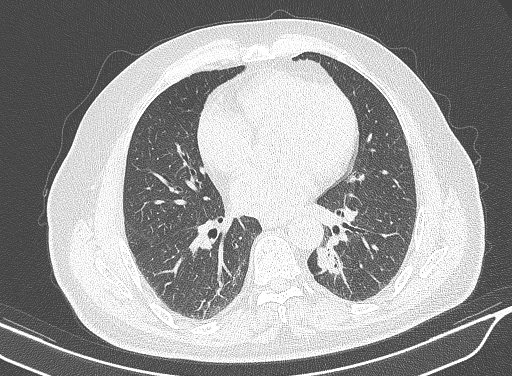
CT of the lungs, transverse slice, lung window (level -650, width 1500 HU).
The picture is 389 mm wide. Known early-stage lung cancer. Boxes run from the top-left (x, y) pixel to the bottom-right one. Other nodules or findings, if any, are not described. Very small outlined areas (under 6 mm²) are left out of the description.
- Findings: There is a solid nodule within the lower left lung, toward the back, measuring about 29 by 21 mm on this slice.
- Position: (315, 239) to (343, 275).
- Impression: In keeping with the known early-stage lung cancer.